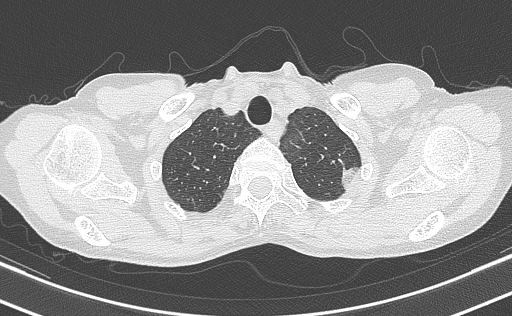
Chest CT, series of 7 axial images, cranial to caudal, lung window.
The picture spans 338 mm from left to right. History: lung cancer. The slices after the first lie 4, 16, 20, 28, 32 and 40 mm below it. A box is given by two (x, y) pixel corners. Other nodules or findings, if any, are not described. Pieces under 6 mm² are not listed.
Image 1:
A lesion is seen within the upper left lung; it measures about 19 x 13 mm here. The tumor is larger on the slices below. Its bounding box is (342, 166)-(361, 193).
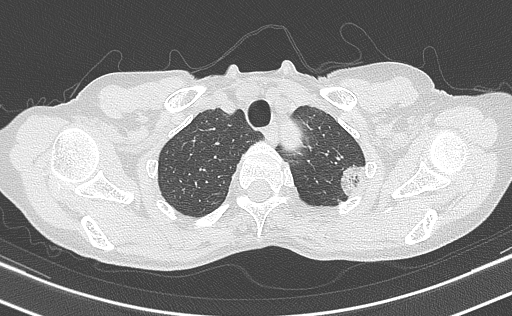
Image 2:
The lesion measures about 23 by 17 mm here. The tumor is larger on the slices below. Location on the image: (339, 166)-(364, 196).
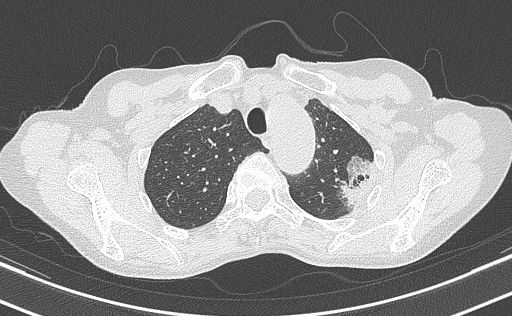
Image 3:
At this level it is about 3.8 x 2.6 cm. Location on the image: (338, 155)-(377, 211).
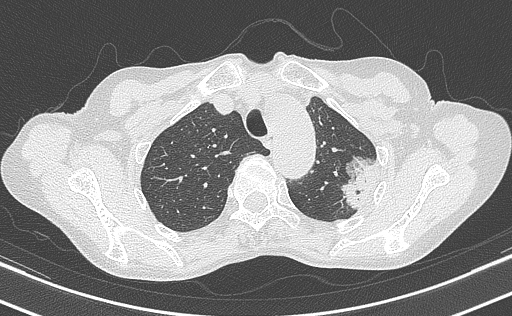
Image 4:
At this level it is about 38 x 28 mm. Location on the image: (341, 156)-(382, 208).
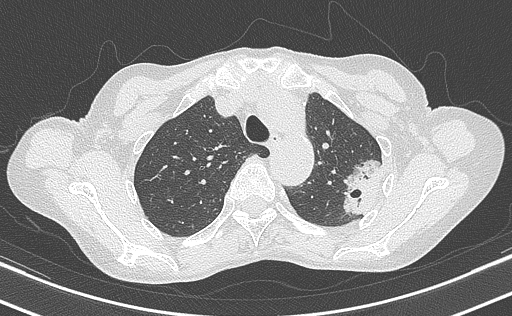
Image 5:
The solid mass measures about 4.4 x 3.0 cm here. Location on the image: (342, 158)-(385, 215).
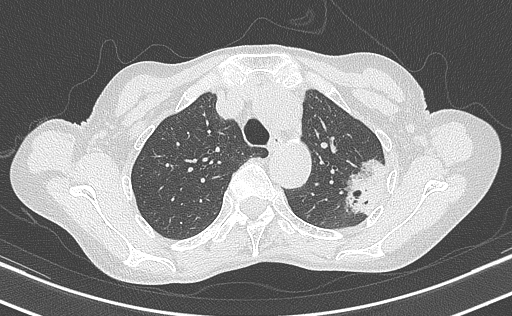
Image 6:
It measures about 38 x 27 mm on this slice. Position: (346, 159)-(386, 215).
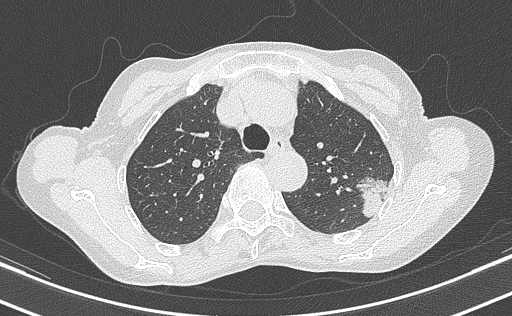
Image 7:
At this level it is about 2.8 x 2.6 cm. It lies within (351, 175)-(389, 215).
Summary: Solid mass measuring 44 by 30 mm on its widest slice and 51 mm from top to bottom, volume about 25 mL. This is the known lung cancer.